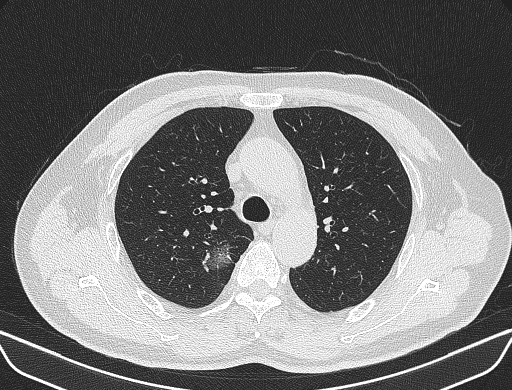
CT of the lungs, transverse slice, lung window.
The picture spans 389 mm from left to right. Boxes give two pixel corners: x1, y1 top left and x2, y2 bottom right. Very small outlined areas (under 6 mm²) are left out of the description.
Description: Nodule within the right lung, posteriorly, about 23 x 19 mm in this plane. Its bounding box is x1=208 y1=244 x2=232 y2=269.
Conclusion: Suspicious for primary lung cancer.